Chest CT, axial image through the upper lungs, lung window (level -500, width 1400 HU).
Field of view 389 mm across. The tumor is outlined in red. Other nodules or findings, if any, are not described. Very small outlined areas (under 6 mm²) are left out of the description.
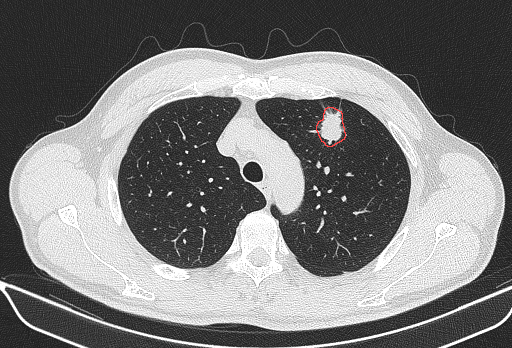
- Findings: A nodule is seen within the upper left lung, with aerated lung around it, toward the front; it measures about 29 x 22 mm here.
- Impression: Concerning for primary lung cancer.